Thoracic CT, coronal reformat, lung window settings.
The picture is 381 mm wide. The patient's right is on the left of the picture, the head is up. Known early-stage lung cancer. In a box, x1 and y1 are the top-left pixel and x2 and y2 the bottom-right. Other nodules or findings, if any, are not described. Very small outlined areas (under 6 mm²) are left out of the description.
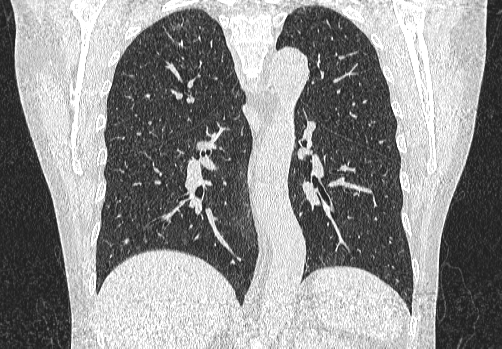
Description: A nodule is seen in the upper right lung, surrounded by aerated lung; it measures about 13 x 9 mm here. Only the margin of the tumor lies in this plane. It lies within x1=172 y1=22 x2=187 y2=32.